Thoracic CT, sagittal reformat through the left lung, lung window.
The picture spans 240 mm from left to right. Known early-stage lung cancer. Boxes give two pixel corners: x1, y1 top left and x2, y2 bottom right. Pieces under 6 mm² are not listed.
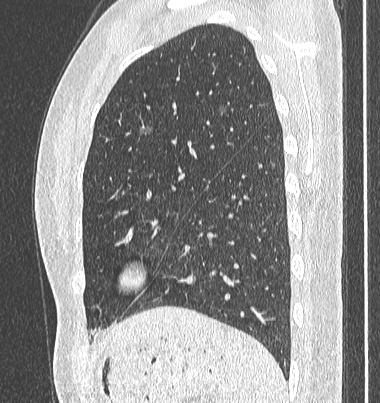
This plane shows a nodule within the left lung, with aerated lung around it, about 10 x 8 mm. Location on the image: x1=139 y1=126 x2=153 y2=135. This is the known early-stage lung cancer.